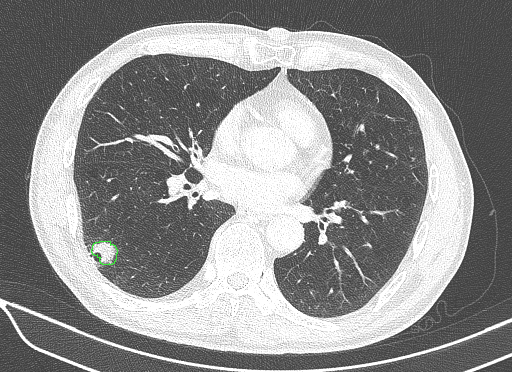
CT of the chest, axial slice through the lower lungs, lung window settings.
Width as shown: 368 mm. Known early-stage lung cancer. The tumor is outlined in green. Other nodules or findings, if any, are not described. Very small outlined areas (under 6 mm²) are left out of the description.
On this image: There is a nodule in the lower right lung, surrounded by aerated lung, posteriorly, measuring about 20 x 16 mm on this slice.
Impression: In keeping with the known early-stage lung cancer.